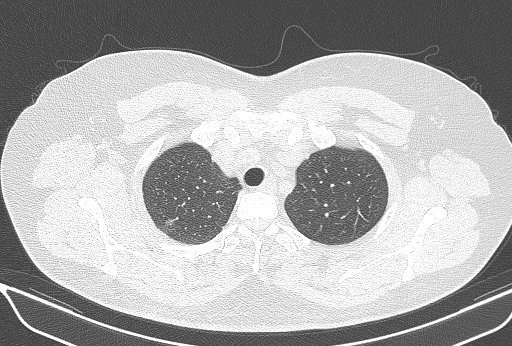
Chest CT, axial slice at the level of the upper lung zones, lung window settings.
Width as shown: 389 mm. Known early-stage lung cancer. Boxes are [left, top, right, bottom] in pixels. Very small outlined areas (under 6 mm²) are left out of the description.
On this image: This slice shows a nodule within the upper right lung, with aerated lung around it, about 9 by 7 mm. Its bounding box is [165, 219, 174, 226].
IMPRESSION: This is the known early-stage lung cancer.